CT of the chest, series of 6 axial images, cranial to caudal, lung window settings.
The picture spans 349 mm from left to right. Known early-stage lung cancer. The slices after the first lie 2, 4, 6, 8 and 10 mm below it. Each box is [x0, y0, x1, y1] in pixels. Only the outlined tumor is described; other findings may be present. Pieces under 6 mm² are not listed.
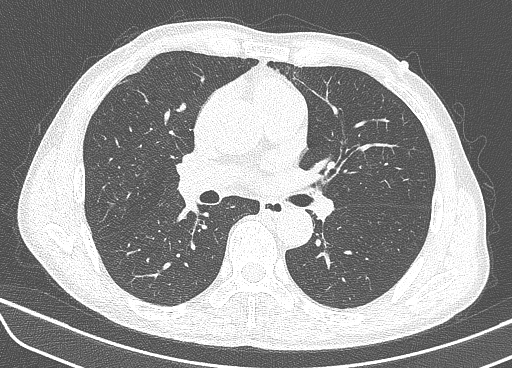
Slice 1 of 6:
There is a nodule in the mid left lung, surrounded by aerated lung, measuring about 7 by 6 mm on this slice. This slice lies near the upper end of the tumor. It lies within [366, 160, 374, 166].
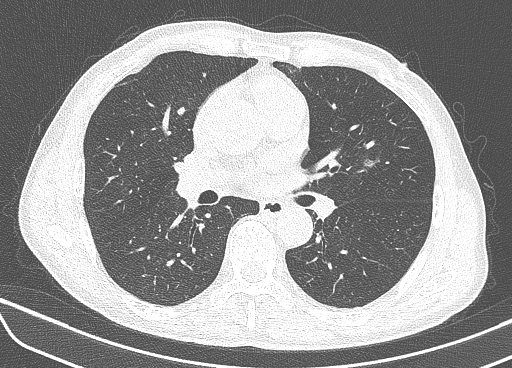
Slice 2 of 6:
It measures about 12 by 8 mm on this slice. It lies within [364, 158, 379, 168].
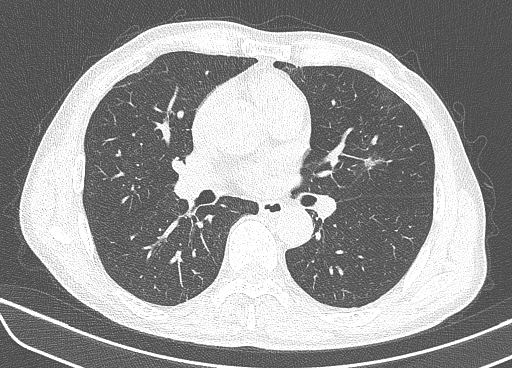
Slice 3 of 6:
It measures about 13 by 10 mm on this slice. Location on the image: [364, 157, 382, 170].
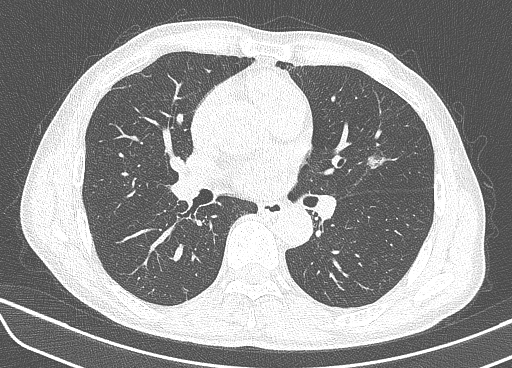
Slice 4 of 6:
At this level it is about 1.4 x 1.0 cm. Position: [366, 156, 384, 168].
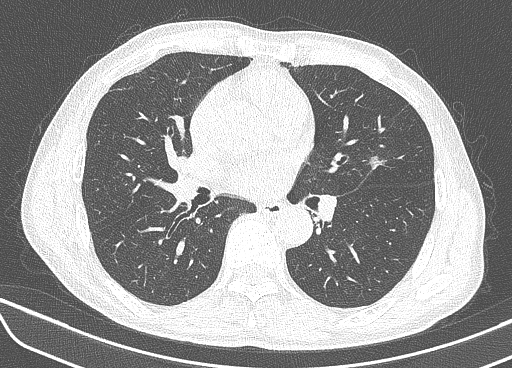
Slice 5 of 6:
The nodule measures about 11 x 10 mm here. It lies within [369, 156, 382, 170].
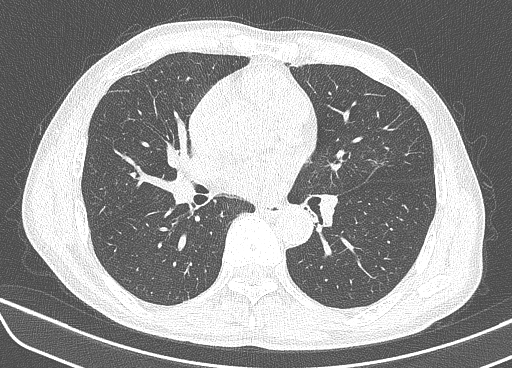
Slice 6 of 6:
It measures about 9 x 7 mm on this slice. Position: [373, 158, 382, 168].
Conclusion: The nodule measures 14 x 10 mm at its widest and spans 12 mm craniocaudally. In keeping with the known early-stage lung cancer.